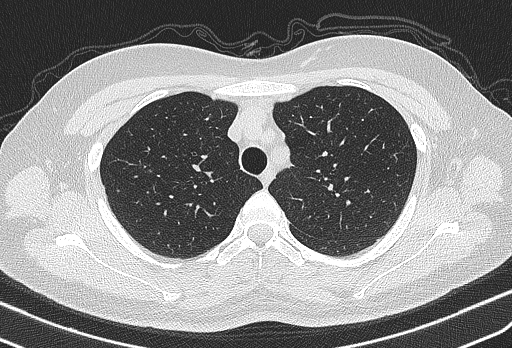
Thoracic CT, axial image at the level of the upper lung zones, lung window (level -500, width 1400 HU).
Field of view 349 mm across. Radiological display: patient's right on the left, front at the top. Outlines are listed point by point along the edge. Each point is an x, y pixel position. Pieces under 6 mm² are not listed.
Nodule in the upper right lung, surrounded by aerated lung, about 13 x 6 mm in this plane. Its edge follows 138,164 141,164 144,167 148,167 148,169 151,170 151,173 148,173 147,170 137,171 136,169 134,169 134,166. Concerning for primary lung cancer.